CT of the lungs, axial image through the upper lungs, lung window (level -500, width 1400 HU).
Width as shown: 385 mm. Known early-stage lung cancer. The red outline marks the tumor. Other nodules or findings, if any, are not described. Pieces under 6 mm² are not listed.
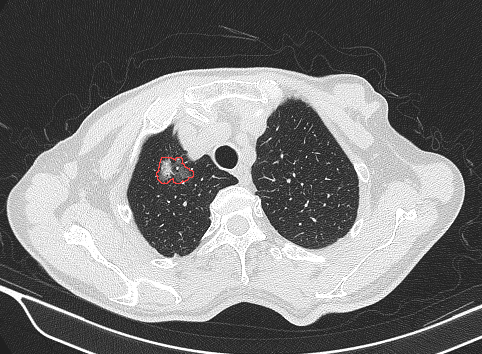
Description: Nodule within the upper right lung, with aerated lung around it, about 2.9 x 2.1 cm in this plane.
Conclusion: In keeping with the known early-stage lung cancer.